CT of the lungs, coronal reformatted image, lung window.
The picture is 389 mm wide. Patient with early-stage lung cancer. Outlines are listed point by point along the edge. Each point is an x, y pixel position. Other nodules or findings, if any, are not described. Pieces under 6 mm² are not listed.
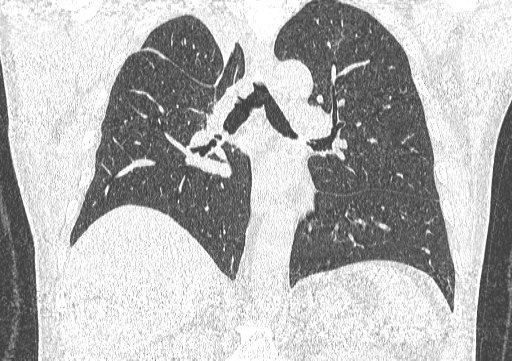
{"findings": "This plane shows a nodule within the upper left lung, with aerated lung around it, about 19 x 11 mm.", "position": "Its outline runs through (341, 30) (344, 33) (346, 40) (341, 46) (341, 49) (338, 50) (337, 52) (331, 52) (330, 43) (332, 41) (332, 37) (336, 36) (338, 38) (339, 37) (338, 33).", "impression": "This is the known early-stage lung cancer."}